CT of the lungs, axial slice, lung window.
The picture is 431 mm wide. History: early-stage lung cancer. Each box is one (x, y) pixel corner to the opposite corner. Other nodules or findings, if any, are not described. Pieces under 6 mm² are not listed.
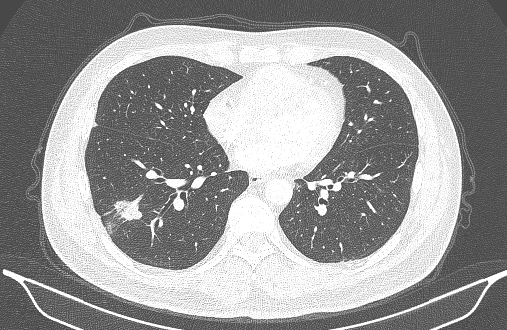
There is a solid nodule in the right lung, surrounded by aerated lung, posteriorly, measuring about 27 x 17 mm on this slice. Location on the image: (114, 201) to (142, 220). In keeping with the known early-stage lung cancer.